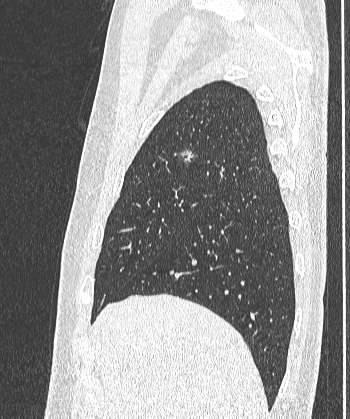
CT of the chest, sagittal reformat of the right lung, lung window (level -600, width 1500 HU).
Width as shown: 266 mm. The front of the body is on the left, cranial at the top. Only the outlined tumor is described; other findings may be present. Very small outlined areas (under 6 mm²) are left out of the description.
A nodule is seen in the mid right lung, surrounded by aerated lung; it measures about 16 by 14 mm here. Concerning for primary lung cancer.